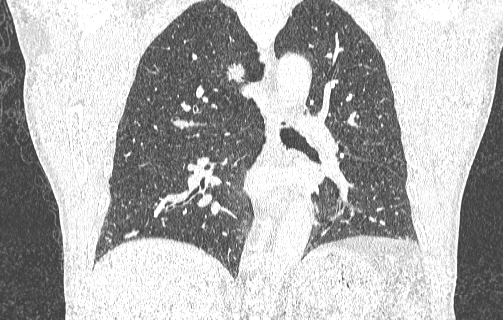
Thoracic CT, coronal reformatted image, lung window.
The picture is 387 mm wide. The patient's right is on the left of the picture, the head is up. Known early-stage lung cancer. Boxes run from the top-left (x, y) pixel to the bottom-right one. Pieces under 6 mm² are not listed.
{"findings": "This plane shows a solid nodule in the upper right lung, about 1.9 x 1.7 cm.", "position": "It lies within (226, 62) to (245, 83).", "impression": "In keeping with the known early-stage lung cancer."}